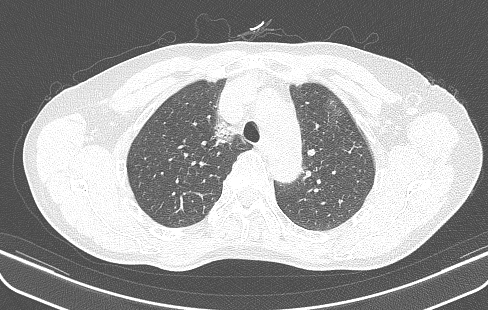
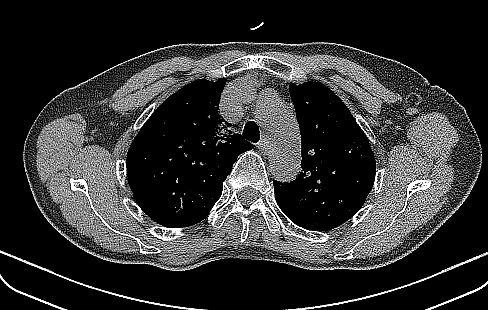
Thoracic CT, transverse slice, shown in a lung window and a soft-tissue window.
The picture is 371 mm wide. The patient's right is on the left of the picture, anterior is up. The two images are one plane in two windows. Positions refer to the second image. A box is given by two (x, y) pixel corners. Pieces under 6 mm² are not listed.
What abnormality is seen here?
This slice shows a nodule in the upper right lung, about 20 by 17 mm. Suspicious for primary lung cancer.
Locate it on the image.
It lies within (214, 121)-(235, 144).